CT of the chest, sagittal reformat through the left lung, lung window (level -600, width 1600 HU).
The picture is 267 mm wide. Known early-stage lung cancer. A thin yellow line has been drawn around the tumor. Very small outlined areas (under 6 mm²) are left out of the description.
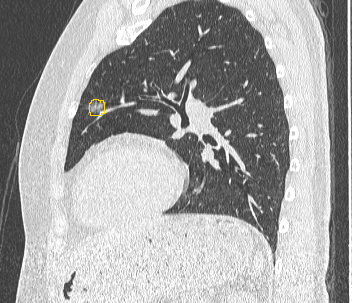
Nodule within the mid left lung, with aerated lung around it, toward the front, about 1.4 x 1.2 cm in this plane. In keeping with the known early-stage lung cancer.